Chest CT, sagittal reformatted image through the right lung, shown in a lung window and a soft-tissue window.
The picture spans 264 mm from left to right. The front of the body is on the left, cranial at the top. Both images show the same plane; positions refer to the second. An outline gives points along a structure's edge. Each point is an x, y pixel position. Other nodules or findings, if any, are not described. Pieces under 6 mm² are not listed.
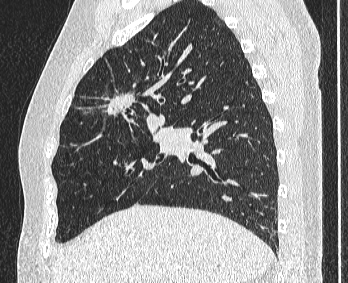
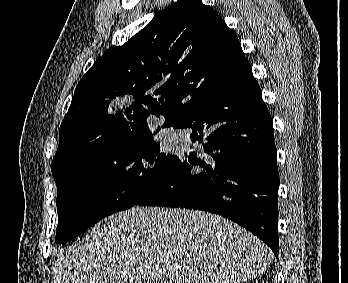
Findings: A solid nodule is seen in the mid right lung, surrounded by aerated lung, anteriorly; it measures about 26 x 19 mm here. Its outline runs through (113, 95) (115, 96) (116, 95) (135, 95) (135, 102) (134, 104) (129, 105) (127, 114) (124, 117) (116, 117) (114, 115) (111, 116) (107, 114) (108, 105).
IMPRESSION: Concerning for primary lung cancer.